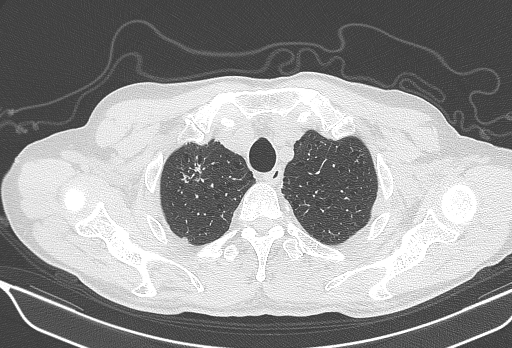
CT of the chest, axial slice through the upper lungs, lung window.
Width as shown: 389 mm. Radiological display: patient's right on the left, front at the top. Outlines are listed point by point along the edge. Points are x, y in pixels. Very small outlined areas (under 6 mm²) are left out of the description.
Findings: A nodule is seen in the upper right lung, surrounded by aerated lung; it measures about 14 x 8 mm here. Its outline runs through 195,170 198,172 197,174 198,176 194,180 188,182 182,178 186,173 189,172 192,173.
IMPRESSION: Concerning for primary lung cancer.